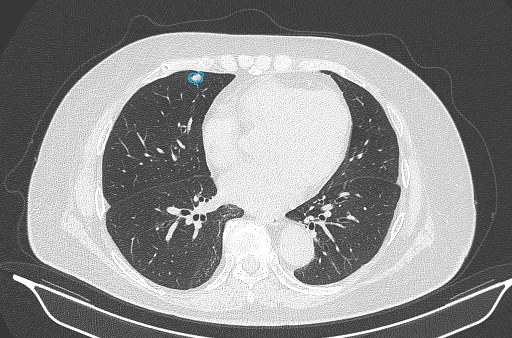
CT of the lungs, axial image, lung window (level -600, width 1500 HU).
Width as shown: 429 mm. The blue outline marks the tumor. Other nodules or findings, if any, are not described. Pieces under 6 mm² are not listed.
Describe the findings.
This slice shows a nodule within the right lung, toward the front, about 12 by 9 mm. Primary lung cancer should be considered.